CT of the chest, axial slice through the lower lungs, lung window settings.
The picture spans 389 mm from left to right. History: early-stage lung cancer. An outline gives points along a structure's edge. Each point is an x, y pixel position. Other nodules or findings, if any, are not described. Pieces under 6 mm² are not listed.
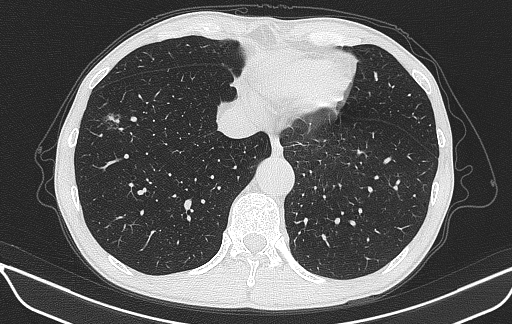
On this image: Nodule within the lower right lung, with aerated lung around it, about 15 by 13 mm in this plane. Its outline runs through (111, 113) (118, 114) (121, 117) (120, 119) (121, 124) (117, 129) (109, 128) (108, 125) (103, 122) (104, 116).
Summary: In keeping with the known early-stage lung cancer.